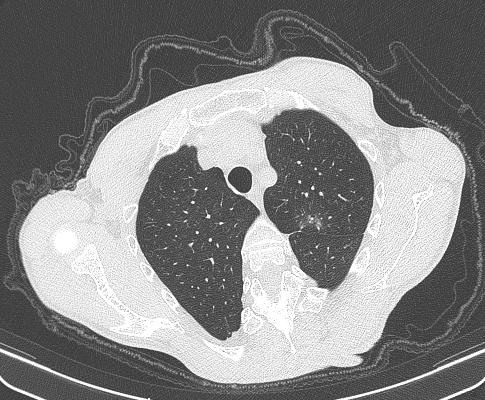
Chest CT, series of 7 axial images, cranial to caudal, lung window settings.
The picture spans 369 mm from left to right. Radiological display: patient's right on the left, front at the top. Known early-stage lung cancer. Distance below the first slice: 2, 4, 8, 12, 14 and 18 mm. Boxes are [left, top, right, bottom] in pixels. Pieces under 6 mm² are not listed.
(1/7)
Nodule in the upper left lung, surrounded by aerated lung, about 16 x 12 mm in this plane.
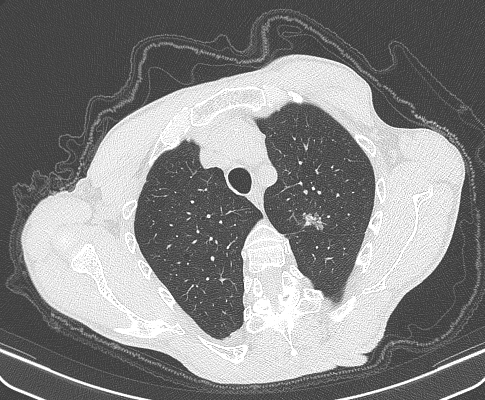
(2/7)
At this level it is about 18 by 15 mm.
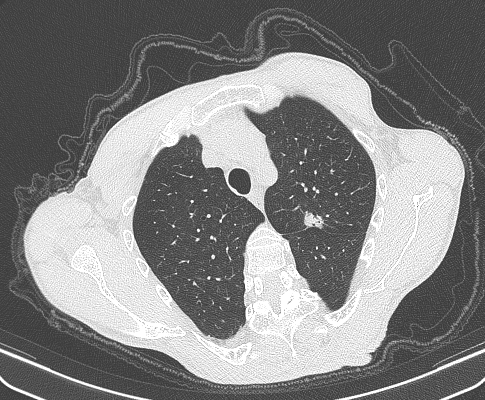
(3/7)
At this level it is about 18 x 16 mm.
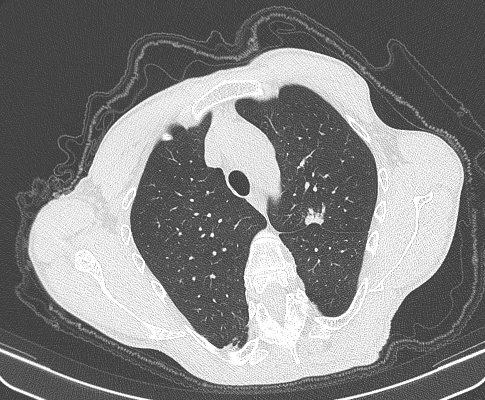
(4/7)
The nodule measures about 16 x 13 mm here.
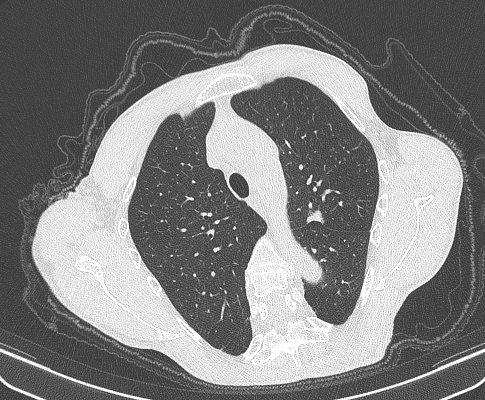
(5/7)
At this level it is about 1.5 x 1.2 cm.
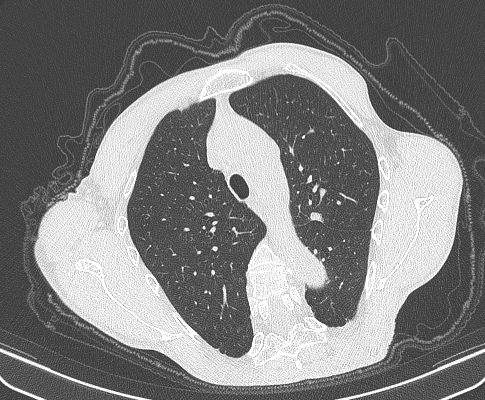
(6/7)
The nodule measures about 14 by 12 mm here. Its bounding box is [308, 210, 324, 223].
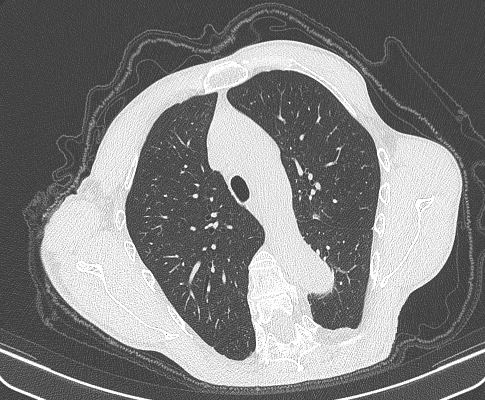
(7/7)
The nodule measures about 8 x 5 mm here. The tumor is larger on the slices above. Location on the image: [312, 214, 322, 219].
Impression: Nodule measuring 18 x 15 mm on its widest slice and 19 mm from top to bottom, volume about 2.2 mL. This is the known early-stage lung cancer.